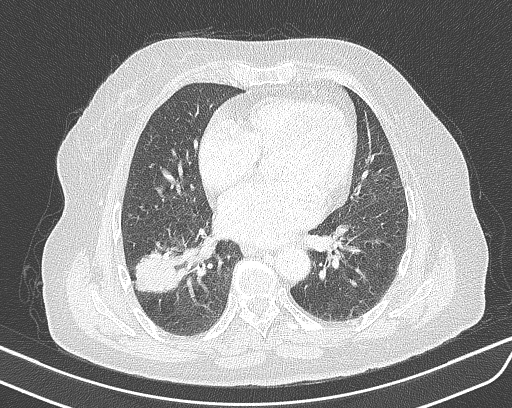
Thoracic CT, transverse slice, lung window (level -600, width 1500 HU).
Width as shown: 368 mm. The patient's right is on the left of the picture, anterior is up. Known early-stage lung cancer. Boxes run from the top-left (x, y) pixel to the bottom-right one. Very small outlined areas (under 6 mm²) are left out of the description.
This slice shows a solid mass in the right lung, toward the back, about 37 x 34 mm. It lies within (135, 250) to (181, 293). This is the known early-stage lung cancer.